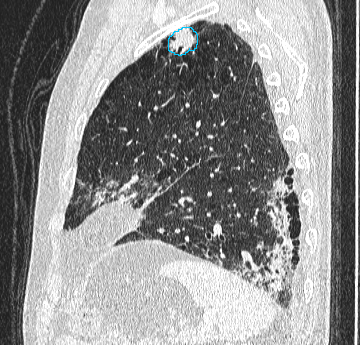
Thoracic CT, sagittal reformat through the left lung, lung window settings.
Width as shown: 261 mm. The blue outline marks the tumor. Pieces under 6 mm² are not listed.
This plane shows a solid nodule within the upper left lung, about 23 x 18 mm. Primary lung cancer should be considered.